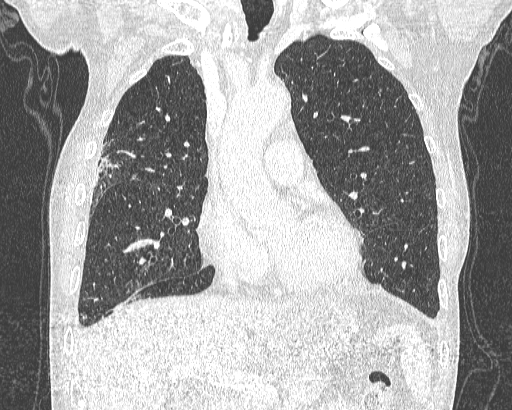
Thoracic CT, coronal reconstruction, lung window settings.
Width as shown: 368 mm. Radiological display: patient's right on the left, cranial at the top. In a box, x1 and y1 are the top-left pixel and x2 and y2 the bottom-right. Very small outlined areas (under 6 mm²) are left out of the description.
A lesion is seen within the mid right lung; it measures about 6 by 5 mm here. This plane passes near the tumor's edge. It lies within x1=98 y1=159 x2=103 y2=165.